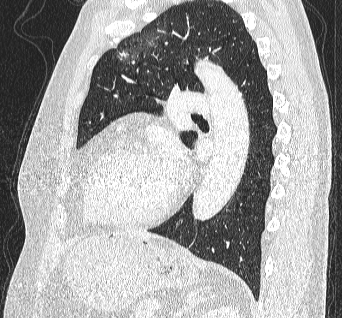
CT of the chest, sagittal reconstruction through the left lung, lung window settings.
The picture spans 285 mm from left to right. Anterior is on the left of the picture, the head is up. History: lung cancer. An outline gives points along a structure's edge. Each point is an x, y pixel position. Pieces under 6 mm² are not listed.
On this image: A mass is seen in the upper left lung, surrounded by aerated lung, toward the front; it measures about 54 by 24 mm here. Outline: (166, 23) (172, 35) (163, 38) (164, 51) (162, 47) (152, 48) (147, 57) (138, 60) (135, 68) (129, 68) (115, 57) (121, 46) (129, 48) (132, 45) (134, 37) (142, 36) (147, 29) (156, 29) (158, 24) (163, 28).
Summary: In keeping with the known lung cancer.